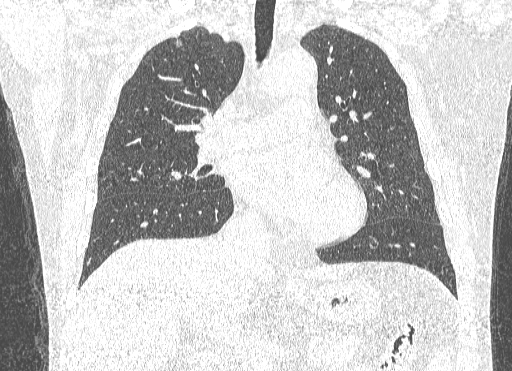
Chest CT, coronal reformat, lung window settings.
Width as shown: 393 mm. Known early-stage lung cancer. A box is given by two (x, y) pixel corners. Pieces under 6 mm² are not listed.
There is a nodule within the upper right lung, measuring about 12 x 10 mm on this plane. Position: (174, 36)-(186, 49). In keeping with the known early-stage lung cancer.